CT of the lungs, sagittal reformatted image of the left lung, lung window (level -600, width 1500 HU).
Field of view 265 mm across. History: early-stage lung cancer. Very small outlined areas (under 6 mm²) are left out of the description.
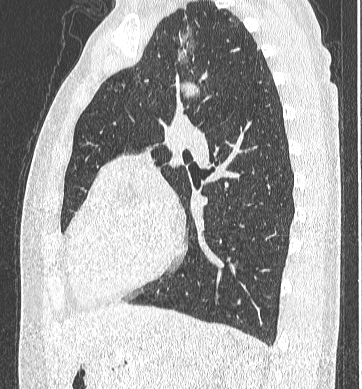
Findings: A mass is seen in the upper left lung, surrounded by aerated lung; it measures about 31 by 14 mm here.
Conclusion: This is the known early-stage lung cancer.